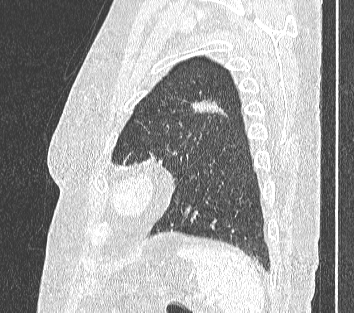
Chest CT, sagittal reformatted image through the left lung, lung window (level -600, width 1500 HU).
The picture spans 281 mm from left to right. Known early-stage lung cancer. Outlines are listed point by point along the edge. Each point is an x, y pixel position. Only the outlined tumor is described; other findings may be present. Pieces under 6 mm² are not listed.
A nodule is seen within the mid left lung, with aerated lung around it; it measures about 25 by 17 mm here. Its edge follows 206,97 211,97 211,99 217,103 218,107 221,110 220,114 196,114 194,108 192,107 192,103 195,103 197,100 203,100. This is the known early-stage lung cancer.